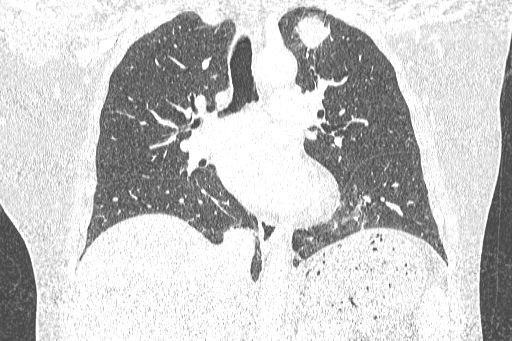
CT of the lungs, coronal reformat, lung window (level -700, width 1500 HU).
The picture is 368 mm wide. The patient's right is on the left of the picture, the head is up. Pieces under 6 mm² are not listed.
Description: A solid lesion is seen in the upper left lung; it measures about 2.8 x 2.5 cm here.
IMPRESSION: Primary lung cancer should be considered.